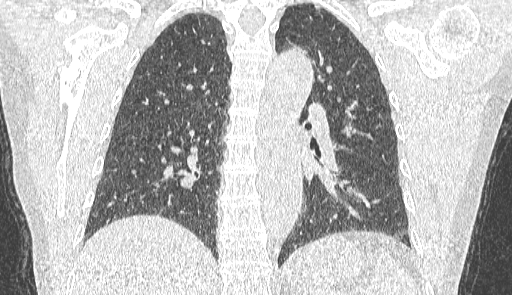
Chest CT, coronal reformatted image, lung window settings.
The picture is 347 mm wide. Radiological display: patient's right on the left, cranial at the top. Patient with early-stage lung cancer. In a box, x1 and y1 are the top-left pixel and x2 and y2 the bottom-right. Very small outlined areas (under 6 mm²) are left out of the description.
{"findings": "A solid nodule is seen within the mid left lung, with aerated lung around it; it measures about 1.0 x 1.0 cm here.", "position": "x1=343 y1=122 x2=356 y2=136.", "impression": "In keeping with the known early-stage lung cancer."}